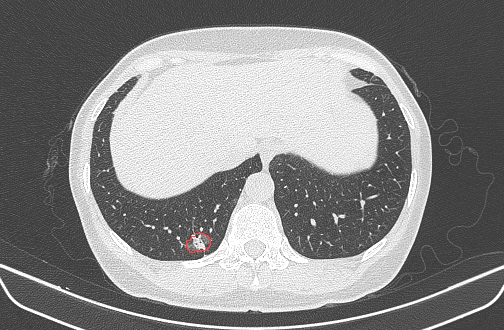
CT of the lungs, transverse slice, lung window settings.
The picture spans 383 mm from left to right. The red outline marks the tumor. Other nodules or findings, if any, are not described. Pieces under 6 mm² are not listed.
{"findings": "Nodule in the lower right lung, toward the back, about 18 x 13 mm in this plane.", "impression": "Concerning for primary lung cancer."}